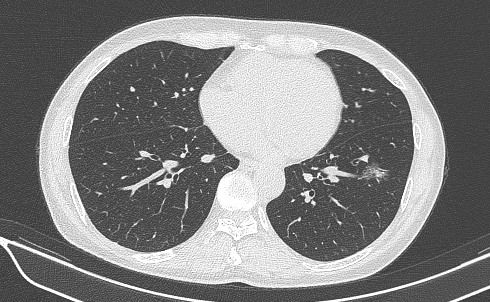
CT of the lungs, axial image at the level of the lower lung zones, lung window (level -600, width 1600 HU).
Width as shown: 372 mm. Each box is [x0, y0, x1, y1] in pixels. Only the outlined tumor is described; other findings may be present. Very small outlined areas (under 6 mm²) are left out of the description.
Nodule within the lower left lung, with aerated lung around it, about 2.0 x 1.4 cm in this plane. Location on the image: [363, 163, 388, 180]. Concerning for primary lung cancer.